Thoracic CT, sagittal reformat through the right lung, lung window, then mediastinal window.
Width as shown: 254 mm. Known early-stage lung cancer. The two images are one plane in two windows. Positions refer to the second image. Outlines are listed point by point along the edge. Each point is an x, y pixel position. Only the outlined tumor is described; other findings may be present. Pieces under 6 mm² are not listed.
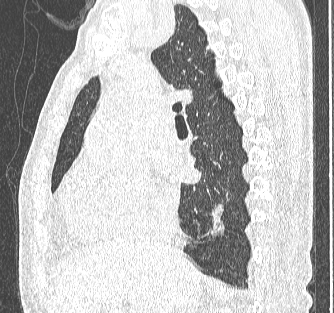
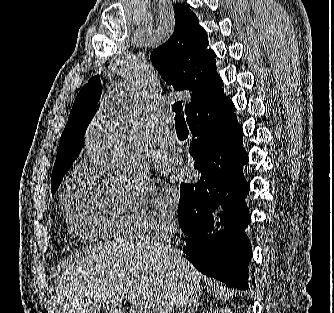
- Findings: This plane shows a nodule in the lower right lung, posteriorly, about 1.5 x 1.1 cm. Only the margin of the tumor lies in this plane.
- Position: 220,203 223,205 224,211 219,216 219,221 214,221 211,208 215,204 218,205.